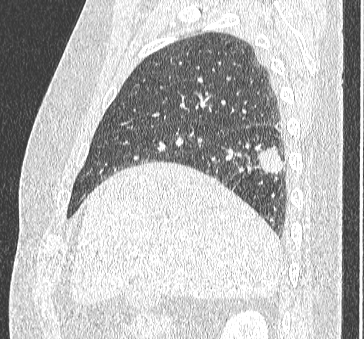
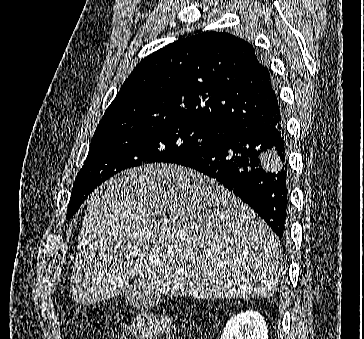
CT of the lungs, sagittal reformat through the right lung, lung window, then mediastinal window.
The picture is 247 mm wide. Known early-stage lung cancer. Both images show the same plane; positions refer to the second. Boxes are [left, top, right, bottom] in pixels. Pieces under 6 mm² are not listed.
{"findings": "A lesion is seen in the lower right lung, toward the back; it measures about 2.1 x 1.9 cm here.", "appearance": "It has a median attenuation of about 50 HU.", "position": "It lies within [257, 148, 284, 172].", "impression": "In keeping with the known early-stage lung cancer."}